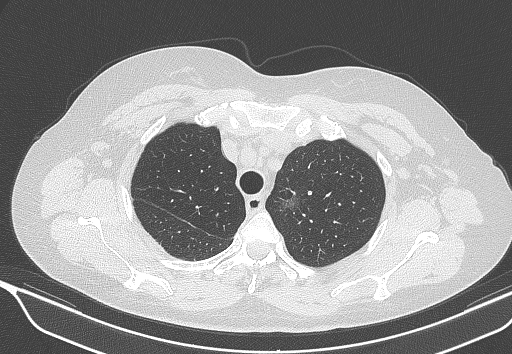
CT of the chest, axial slice at the level of the upper lung zones, lung window (level -600, width 1600 HU).
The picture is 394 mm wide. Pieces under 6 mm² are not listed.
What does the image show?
A nodule is seen in the upper left lung; it measures about 19 by 14 mm here. Concerning for primary lung cancer.